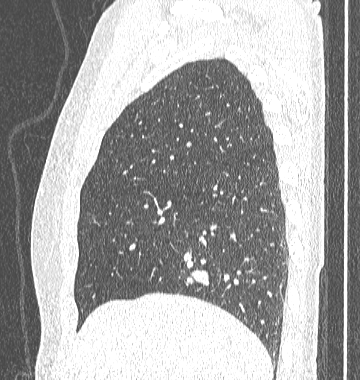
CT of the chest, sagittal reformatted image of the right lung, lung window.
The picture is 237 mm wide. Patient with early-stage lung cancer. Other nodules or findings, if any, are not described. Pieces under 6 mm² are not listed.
Findings: Lesion within the lower right lung, with aerated lung around it, about 18 by 13 mm in this plane. This plane passes near the tumor's edge.